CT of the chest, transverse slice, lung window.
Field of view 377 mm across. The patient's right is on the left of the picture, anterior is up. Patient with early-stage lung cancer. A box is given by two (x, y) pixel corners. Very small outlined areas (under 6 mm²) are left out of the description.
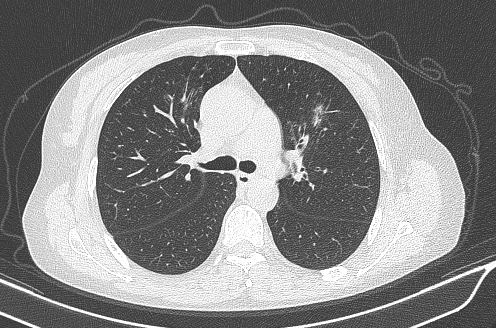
FINDINGS: There is a nodule within the left lung, with aerated lung around it, anteriorly, measuring about 25 by 16 mm on this slice. Its bounding box is (310, 101)-(329, 132).
IMPRESSION: This is the known early-stage lung cancer.